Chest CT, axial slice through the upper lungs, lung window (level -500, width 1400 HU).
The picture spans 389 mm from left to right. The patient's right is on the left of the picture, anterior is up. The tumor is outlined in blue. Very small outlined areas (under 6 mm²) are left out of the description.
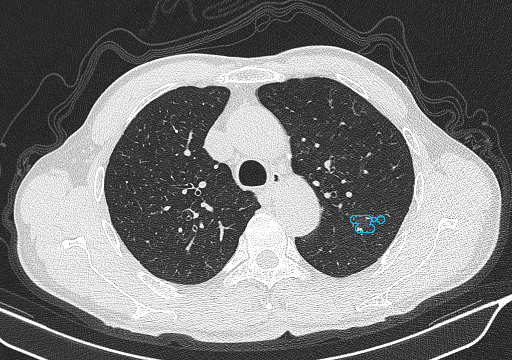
Description: Two separate areas of tumor are outlined on this slice. The tumor lies in the upper left lung, surrounded by aerated lung. Part 1 measures about 1.9 x 1.5 cm. Part 2 measures about 5 by 5 mm.
Impression: Primary lung cancer should be considered.